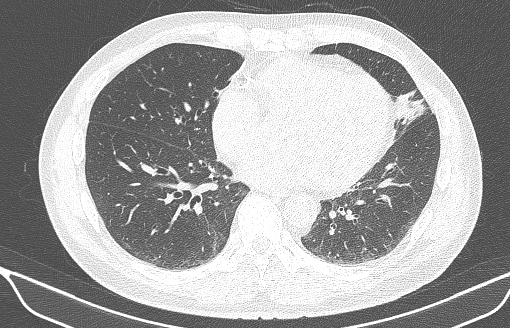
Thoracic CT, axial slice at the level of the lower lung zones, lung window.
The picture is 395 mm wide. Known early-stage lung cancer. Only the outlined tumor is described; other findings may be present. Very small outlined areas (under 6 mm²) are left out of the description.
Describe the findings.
A solid nodule is seen within the lower left lung, anteriorly; it measures about 2.2 x 1.7 cm here. In keeping with the known early-stage lung cancer.